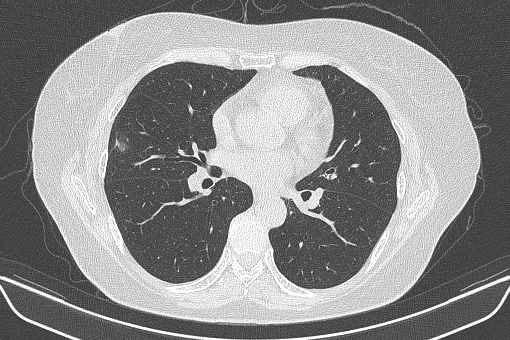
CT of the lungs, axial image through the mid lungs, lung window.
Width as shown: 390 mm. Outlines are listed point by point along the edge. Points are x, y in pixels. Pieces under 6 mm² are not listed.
FINDINGS: There is a nodule within the mid right lung, with aerated lung around it, measuring about 20 by 16 mm on this slice. Outline: 118,130 125,131 125,133 130,140 127,148 128,153 118,154 112,150 116,137 115,132.
Impression: Suspicious for primary lung cancer.